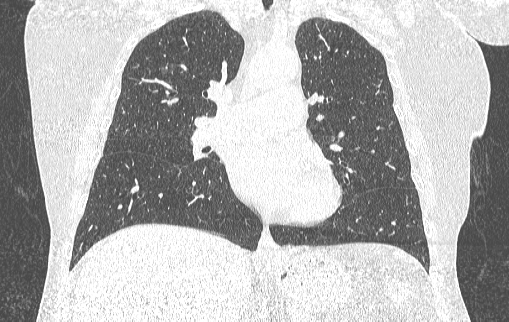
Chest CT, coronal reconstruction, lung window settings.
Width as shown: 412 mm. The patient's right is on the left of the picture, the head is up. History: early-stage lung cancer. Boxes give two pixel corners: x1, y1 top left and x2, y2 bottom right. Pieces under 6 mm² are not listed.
- Findings: A nodule is seen within the upper right lung, with aerated lung around it; it measures about 1.4 x 1.1 cm here.
- Position: x1=162 y1=61 x2=176 y2=74.
- Impression: In keeping with the known early-stage lung cancer.